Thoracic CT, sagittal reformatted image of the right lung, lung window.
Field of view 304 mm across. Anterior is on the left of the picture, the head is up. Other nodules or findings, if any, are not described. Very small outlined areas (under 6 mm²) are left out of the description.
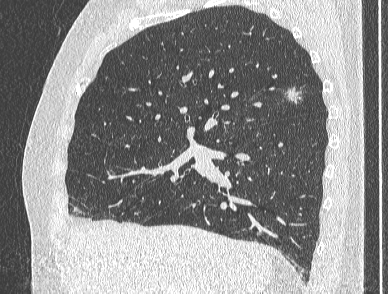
- Findings: There is a nodule within the right lung, with aerated lung around it, toward the back, measuring about 1.8 x 1.7 cm on this plane.
- Impression: Primary lung cancer should be considered.